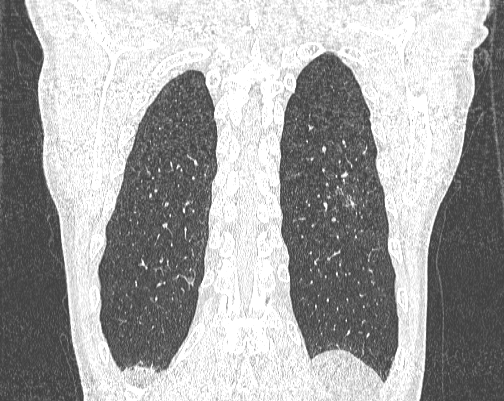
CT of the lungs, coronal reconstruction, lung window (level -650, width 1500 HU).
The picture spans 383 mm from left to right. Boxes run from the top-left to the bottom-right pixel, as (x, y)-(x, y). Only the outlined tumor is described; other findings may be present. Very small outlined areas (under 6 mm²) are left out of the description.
Description: This plane shows a nodule in the mid left lung, surrounded by aerated lung, about 7 by 5 mm. This plane passes near the tumor's edge. It lies within (347, 195)-(353, 203).